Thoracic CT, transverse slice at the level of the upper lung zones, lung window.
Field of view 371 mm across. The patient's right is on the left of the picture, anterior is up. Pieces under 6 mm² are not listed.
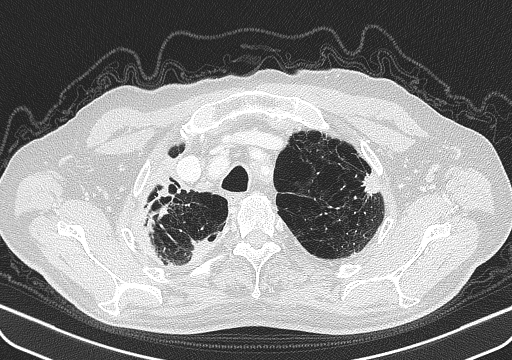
Description: This slice shows a solid nodule within the upper left lung, about 20 x 13 mm.
IMPRESSION: Concerning for primary lung cancer.